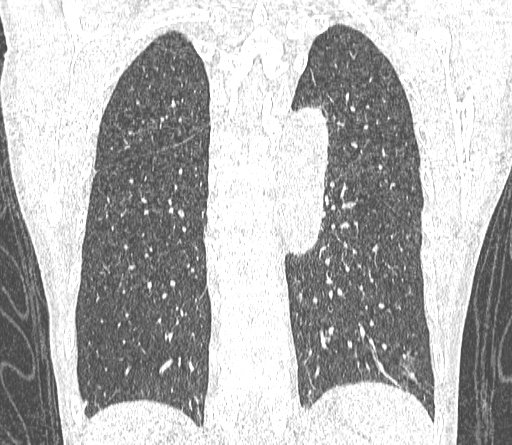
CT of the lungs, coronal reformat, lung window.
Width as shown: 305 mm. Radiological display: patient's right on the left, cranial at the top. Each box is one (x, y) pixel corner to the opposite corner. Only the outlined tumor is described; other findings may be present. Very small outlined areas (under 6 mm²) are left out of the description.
Findings: This plane shows a nodule within the lower left lung, with aerated lung around it, about 11 x 9 mm. Position: (401, 356) to (416, 373).
Summary: Primary lung cancer should be considered.